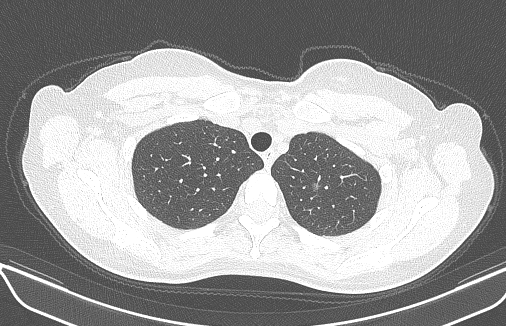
Thoracic CT, axial slice, lung window settings.
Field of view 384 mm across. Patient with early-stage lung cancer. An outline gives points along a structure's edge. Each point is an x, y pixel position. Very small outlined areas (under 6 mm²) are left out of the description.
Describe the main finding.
This slice shows a nodule within the upper left lung, with aerated lung around it, about 8 by 8 mm. This is the known early-stage lung cancer.
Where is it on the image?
Its outline runs through (314, 182) (317, 184) (319, 183) (320, 184) (319, 190) (313, 190) (312, 184).